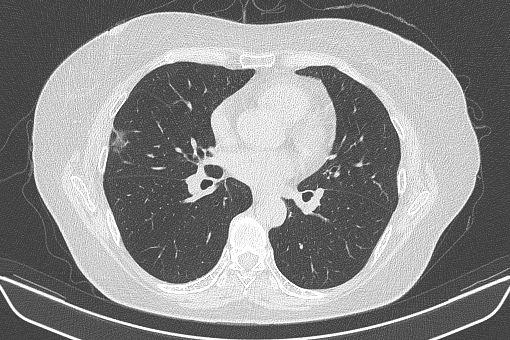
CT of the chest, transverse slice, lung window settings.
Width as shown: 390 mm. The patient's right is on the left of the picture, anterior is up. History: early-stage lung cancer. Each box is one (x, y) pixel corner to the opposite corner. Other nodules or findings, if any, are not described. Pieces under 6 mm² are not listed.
{"findings": "This slice shows a nodule in the mid right lung, about 2.2 x 1.6 cm.", "position": "(110, 128) to (130, 155).", "impression": "This is the known early-stage lung cancer."}